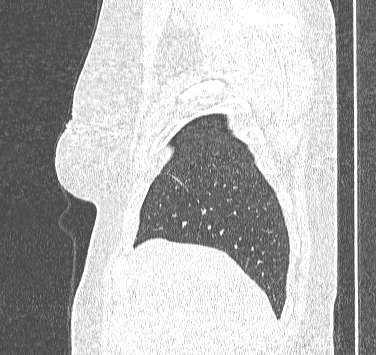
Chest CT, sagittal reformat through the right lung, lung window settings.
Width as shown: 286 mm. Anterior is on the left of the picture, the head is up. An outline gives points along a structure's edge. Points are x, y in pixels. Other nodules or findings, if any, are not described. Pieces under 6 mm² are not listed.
A nodule is seen within the right lung, with aerated lung around it; it measures about 8 x 8 mm here. Only the margin of the tumor lies in this plane. Outline: 174,174 179,175 179,181 177,182 172,181 172,175.